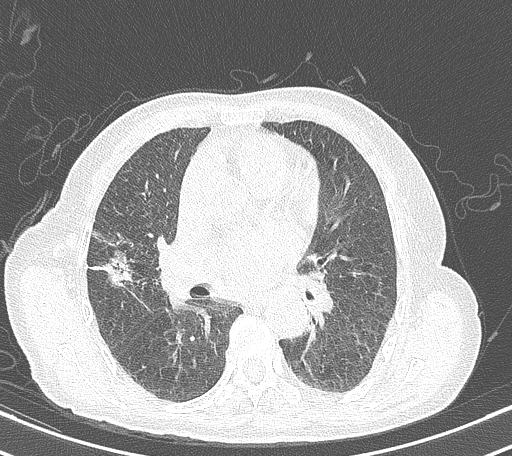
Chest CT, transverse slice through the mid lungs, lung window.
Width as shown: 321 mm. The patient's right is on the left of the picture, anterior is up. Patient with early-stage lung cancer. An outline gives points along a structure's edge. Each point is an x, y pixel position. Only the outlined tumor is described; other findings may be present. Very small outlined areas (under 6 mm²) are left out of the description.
Description: Solid nodule within the mid right lung, with aerated lung around it, about 2.4 x 1.6 cm in this plane. Its outline runs through (116, 251) (124, 253) (125, 262) (131, 271) (129, 283) (123, 288) (117, 288) (107, 280) (108, 273) (106, 271) (106, 264).
Summary: In keeping with the known early-stage lung cancer.